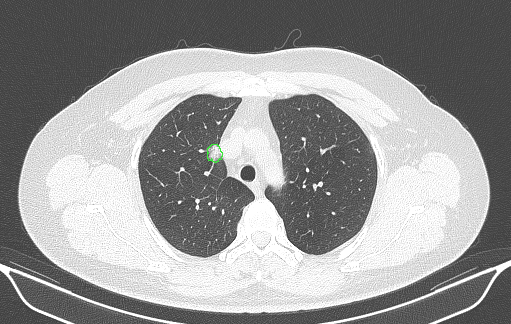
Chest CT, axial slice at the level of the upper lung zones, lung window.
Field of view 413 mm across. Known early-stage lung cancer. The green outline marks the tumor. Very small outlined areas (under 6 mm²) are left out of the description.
- Findings: There is a solid nodule in the upper right lung, measuring about 1.4 x 1.2 cm on this slice.
- Impression: This is the known early-stage lung cancer.